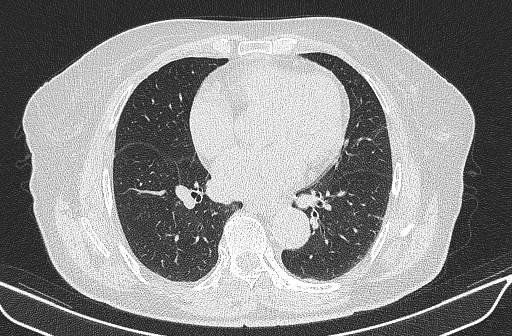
Chest CT, series of 5 axial images, cranial to caudal, lung window settings.
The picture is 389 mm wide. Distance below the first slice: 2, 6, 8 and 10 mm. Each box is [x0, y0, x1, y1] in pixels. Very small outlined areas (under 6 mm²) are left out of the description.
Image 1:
A nodule is seen within the right lung, with aerated lung around it, posteriorly; it measures about 8 x 8 mm here. Location on the image: [163, 230, 172, 239].
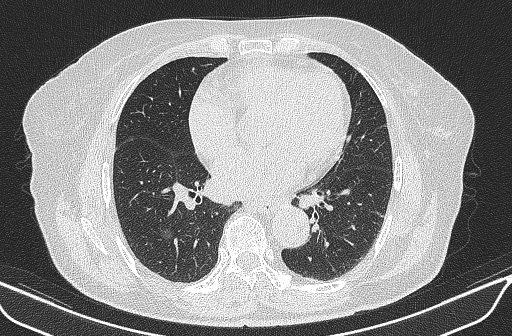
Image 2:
The nodule measures about 12 x 9 mm here. It lies within [160, 228, 173, 240].
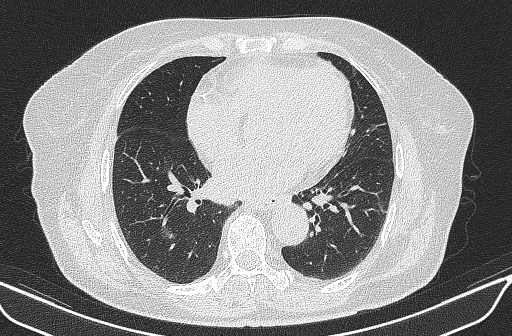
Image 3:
A nodule is seen within the lower right lung, with aerated lung around it, posteriorly; it measures about 13 x 11 mm here. Position: [160, 227, 175, 241].
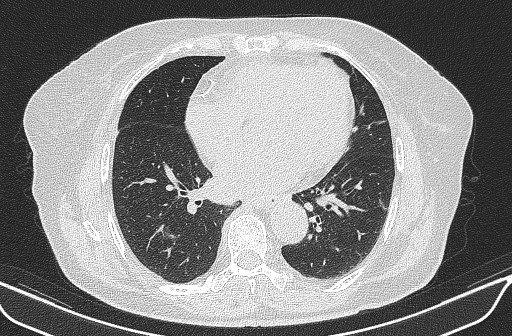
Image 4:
The nodule measures about 13 by 11 mm here. Position: [161, 228, 176, 242].
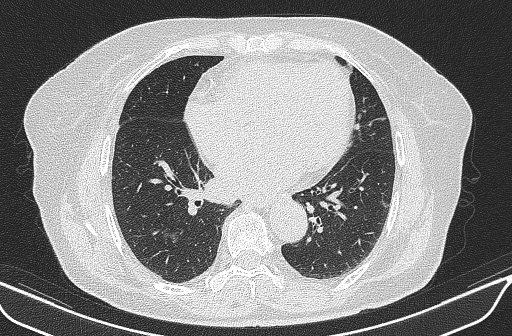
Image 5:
It measures about 1.4 x 1.1 cm on this slice. Location on the image: [162, 227, 177, 242].
IMPRESSION: Nodule measuring 1.3 x 1.1 cm on its widest slice and 14 mm from top to bottom, volume about 1 mL. Concerning for primary lung cancer.